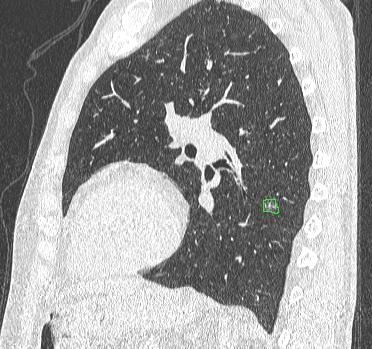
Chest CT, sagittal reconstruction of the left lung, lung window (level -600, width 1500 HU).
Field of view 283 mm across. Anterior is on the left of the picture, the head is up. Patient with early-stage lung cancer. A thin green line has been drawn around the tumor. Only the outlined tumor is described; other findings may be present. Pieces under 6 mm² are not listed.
FINDINGS: A nodule is seen in the lower left lung, toward the back; it measures about 1.3 x 1.1 cm here.
Conclusion: In keeping with the known early-stage lung cancer.